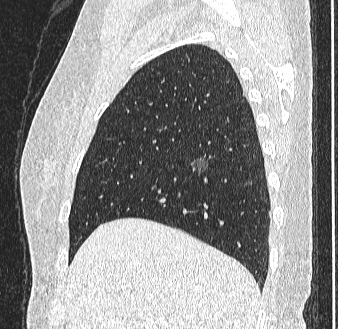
CT of the lungs, sagittal reconstruction through the right lung, lung window.
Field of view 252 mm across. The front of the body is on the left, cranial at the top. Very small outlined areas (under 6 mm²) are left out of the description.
Findings: Nodule within the right lung, with aerated lung around it, about 1.9 x 1.4 cm in this plane.
IMPRESSION: Concerning for primary lung cancer.